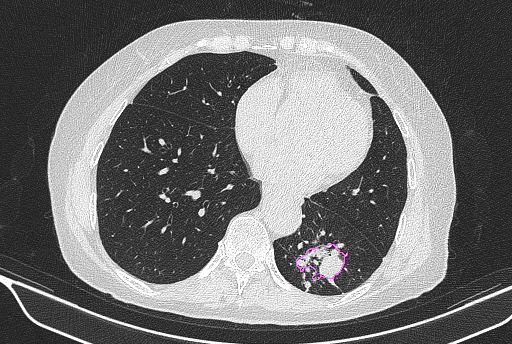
CT of the chest, axial slice through the lower lungs, lung window.
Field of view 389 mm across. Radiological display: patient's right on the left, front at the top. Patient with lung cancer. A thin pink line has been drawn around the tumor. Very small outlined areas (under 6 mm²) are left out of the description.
This slice shows a mass in the lower left lung, posteriorly, about 36 x 26 mm. This is the known lung cancer.